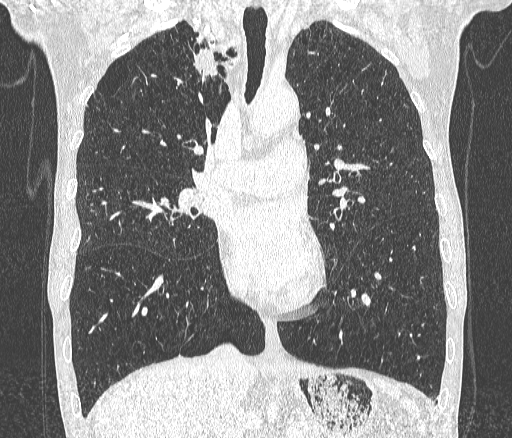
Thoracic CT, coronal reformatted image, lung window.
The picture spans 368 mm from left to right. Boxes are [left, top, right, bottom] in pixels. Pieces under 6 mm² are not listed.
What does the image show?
Two separate areas of tumor are outlined on this plane. The tumor lies in the upper right lung. Part 1 measures about 23 x 18 mm. Part 2 measures about 6 by 5 mm. Primary lung cancer should be considered.
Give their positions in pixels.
Part 1. Its bounding box is [193, 47, 217, 76]. Part 2. Location on the image: [198, 39, 204, 44].